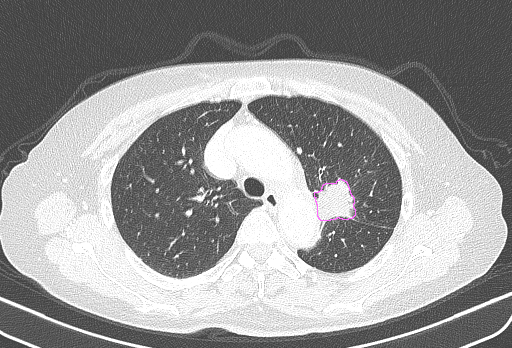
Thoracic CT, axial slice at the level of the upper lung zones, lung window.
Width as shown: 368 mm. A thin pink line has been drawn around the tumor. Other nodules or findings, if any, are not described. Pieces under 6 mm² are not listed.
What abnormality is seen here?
Solid mass within the upper left lung, about 3.3 x 3.2 cm in this plane. Concerning for primary lung cancer.